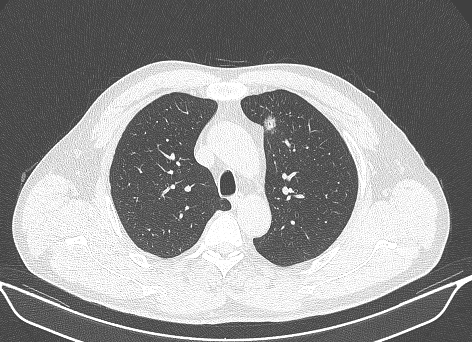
CT of the chest, transverse slice at the level of the upper lung zones, lung window.
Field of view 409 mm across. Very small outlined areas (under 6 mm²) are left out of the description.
FINDINGS: Nodule in the upper left lung, toward the front, about 1.8 x 1.5 cm in this plane.
IMPRESSION: Concerning for primary lung cancer.